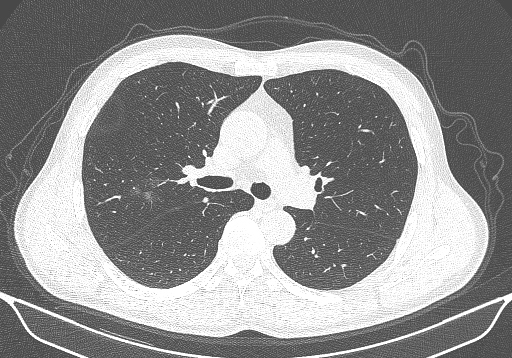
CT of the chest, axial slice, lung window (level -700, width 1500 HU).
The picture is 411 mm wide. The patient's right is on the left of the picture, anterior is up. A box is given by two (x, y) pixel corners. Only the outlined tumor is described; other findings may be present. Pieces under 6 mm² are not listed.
A lesion is seen in the mid right lung, surrounded by aerated lung; it measures about 29 x 20 mm here. It lies within (129, 178)-(160, 202). Concerning for primary lung cancer.